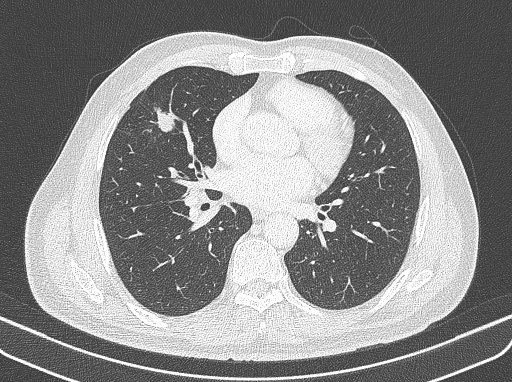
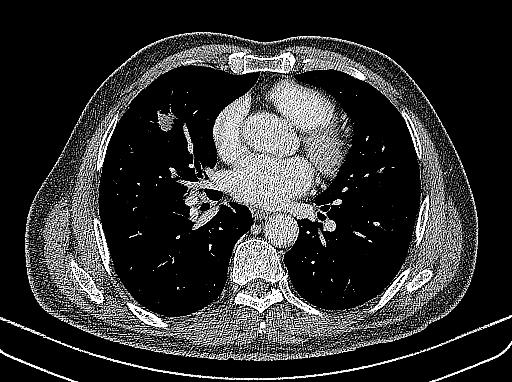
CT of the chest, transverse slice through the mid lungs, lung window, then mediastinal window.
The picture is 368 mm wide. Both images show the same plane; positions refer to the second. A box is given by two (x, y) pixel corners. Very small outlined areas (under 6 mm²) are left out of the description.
Two separate areas of tumor are outlined on this slice. The tumor lies in the mid right lung, surrounded by aerated lung, toward the front. Part 1 measures about 21 by 16 mm. Part 2 measures about 6 by 4 mm. The largest has a median attenuation of about 30 HU. Part 1. Position: (154, 108)-(173, 131). Part 2. Its bounding box is (148, 125)-(152, 132). Primary lung cancer should be considered.